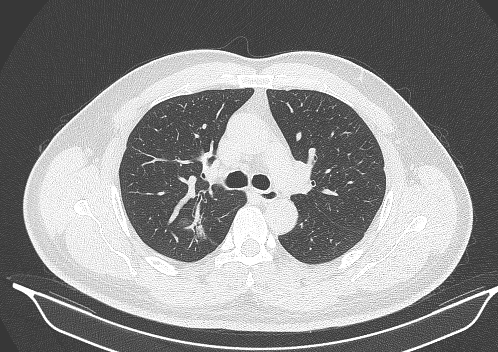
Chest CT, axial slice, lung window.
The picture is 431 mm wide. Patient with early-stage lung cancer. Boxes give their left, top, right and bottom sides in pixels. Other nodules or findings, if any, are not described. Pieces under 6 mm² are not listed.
Nodule in the right lung, surrounded by aerated lung, toward the back, about 29 x 23 mm in this plane. Position: left=179, top=212, right=207, bottom=240. In keeping with the known early-stage lung cancer.